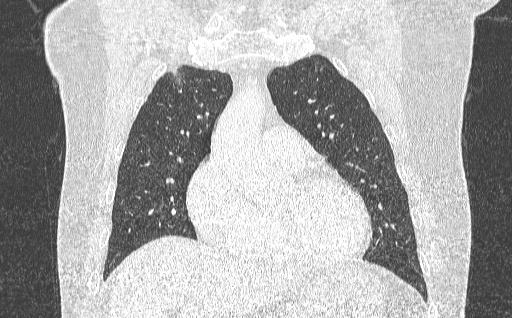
Thoracic CT, coronal reformatted image, lung window.
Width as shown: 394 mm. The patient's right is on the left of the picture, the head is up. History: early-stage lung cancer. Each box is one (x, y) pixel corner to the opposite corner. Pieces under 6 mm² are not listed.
FINDINGS: Nodule in the upper right lung, surrounded by aerated lung, about 11 x 8 mm in this plane. Only the margin of the tumor lies in this plane. It lies within (173, 74) to (180, 86).